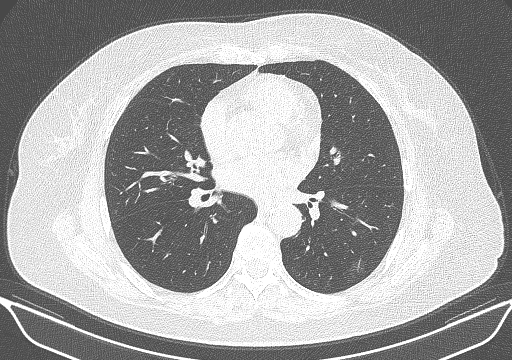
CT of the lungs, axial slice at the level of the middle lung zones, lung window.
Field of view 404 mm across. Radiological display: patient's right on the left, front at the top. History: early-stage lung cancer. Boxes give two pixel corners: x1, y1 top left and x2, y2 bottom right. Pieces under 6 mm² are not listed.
Description: There is a ground-glass nodule in the mid left lung, toward the back, measuring about 20 x 16 mm on this slice. Its bounding box is x1=347 y1=259 x2=366 y2=281.
IMPRESSION: This is the known early-stage lung cancer.